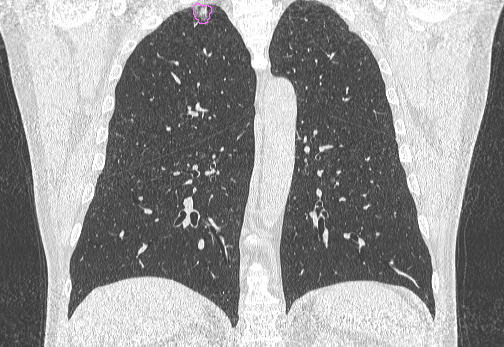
CT of the chest, coronal reconstruction, lung window.
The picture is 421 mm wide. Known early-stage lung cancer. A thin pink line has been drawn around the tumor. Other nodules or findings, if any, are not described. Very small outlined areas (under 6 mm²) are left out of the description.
Nodule in the upper right lung, about 17 by 15 mm in this plane. This is the known early-stage lung cancer.